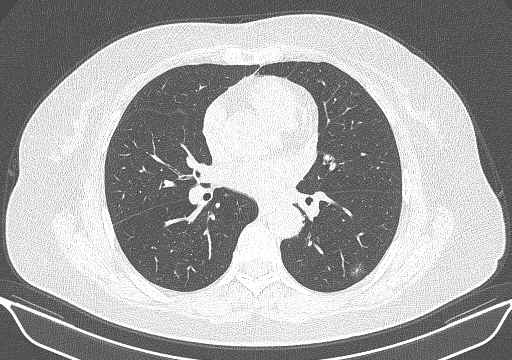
Chest CT, axial slice, lung window.
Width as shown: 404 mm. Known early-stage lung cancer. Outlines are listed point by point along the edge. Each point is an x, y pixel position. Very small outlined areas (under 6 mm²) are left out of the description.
- Findings: Two separate areas of tumor are outlined on this slice. The tumor lies within the mid left lung, toward the back. Part 1 measures about 15 x 12 mm. Part 2 measures about 4 x 3 mm.
- Position: Part 1. Its edge follows 356,261 359,261 363,264 365,271 363,273 362,277 353,278 350,271 351,266 354,267. Part 2. Outline: 347,262 350,262 350,264 347,264.
- Impression: In keeping with the known early-stage lung cancer.